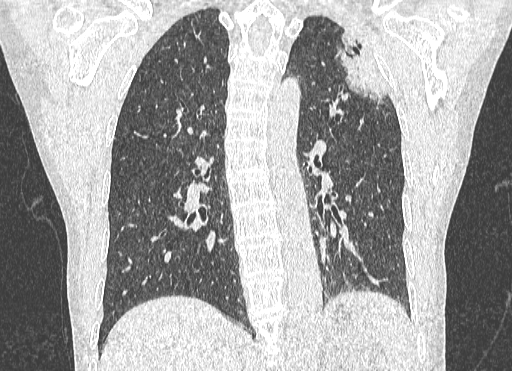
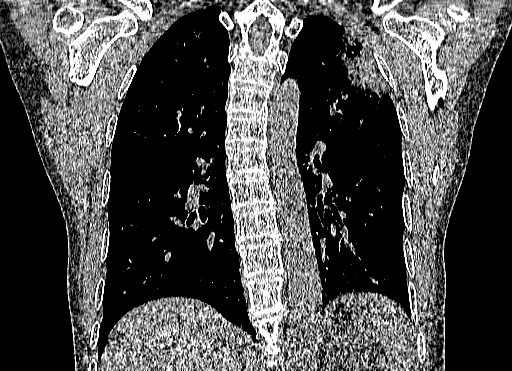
Thoracic CT, coronal reformat, shown in a lung window and a soft-tissue window.
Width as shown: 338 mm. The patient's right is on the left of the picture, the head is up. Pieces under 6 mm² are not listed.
Description: A solid mass is seen in the upper left lung; it measures about 54 x 26 mm here.
Conclusion: Suspicious for primary lung cancer.